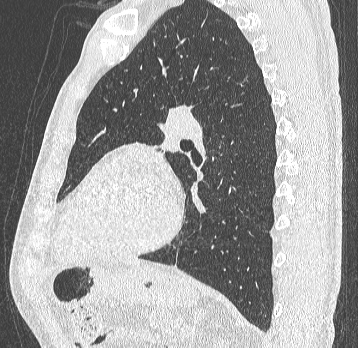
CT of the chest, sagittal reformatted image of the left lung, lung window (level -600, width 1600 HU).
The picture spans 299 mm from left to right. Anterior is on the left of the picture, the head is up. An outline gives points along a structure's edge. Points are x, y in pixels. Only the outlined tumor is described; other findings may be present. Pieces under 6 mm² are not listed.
FINDINGS: This plane shows a nodule in the upper left lung, surrounded by aerated lung, posteriorly, about 13 x 6 mm. Outline: 245,76 249,76 249,79 239,87 238,84 242,81 242,78.
Summary: Suspicious for primary lung cancer.